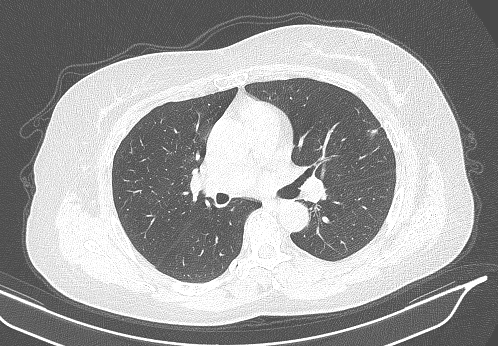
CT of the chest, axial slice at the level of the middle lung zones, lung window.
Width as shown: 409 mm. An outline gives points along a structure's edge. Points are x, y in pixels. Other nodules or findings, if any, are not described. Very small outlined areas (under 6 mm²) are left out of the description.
Nodule in the mid left lung, surrounded by aerated lung, toward the front, about 12 x 11 mm in this plane. Its outline runs through 369,128 371,129 375,128 378,131 377,134 375,135 376,136 375,139 373,140 371,139 369,140 366,137 367,135 365,133 367,129. Concerning for primary lung cancer.